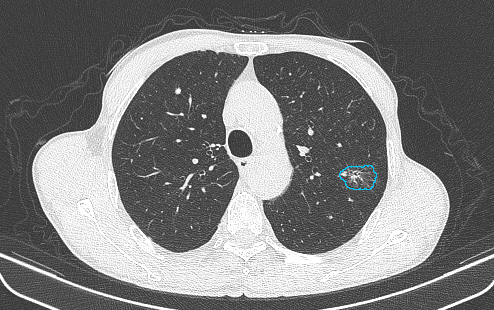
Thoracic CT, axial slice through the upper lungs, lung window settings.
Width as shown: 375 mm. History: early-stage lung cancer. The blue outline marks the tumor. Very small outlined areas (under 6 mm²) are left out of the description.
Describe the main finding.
There is a lesion within the upper left lung, with aerated lung around it, measuring about 27 by 18 mm on this slice. In keeping with the known early-stage lung cancer.